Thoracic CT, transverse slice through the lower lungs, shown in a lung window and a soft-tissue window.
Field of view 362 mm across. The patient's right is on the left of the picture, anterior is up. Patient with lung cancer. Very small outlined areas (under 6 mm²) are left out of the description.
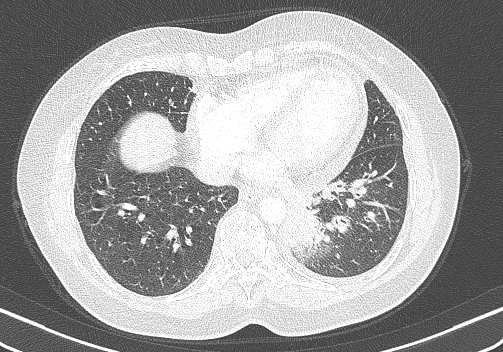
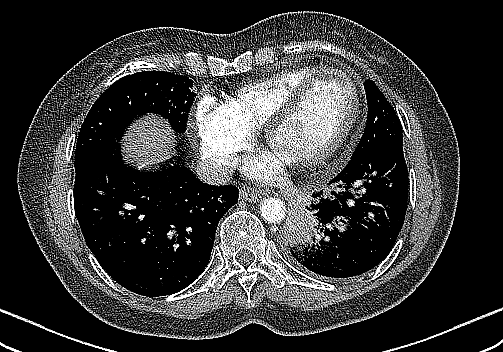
- Findings: This slice shows a solid mass in the lower left lung, about 4.2 x 2.5 cm.
- Appearance: It has a median attenuation of about 90 HU.
- Impression: In keeping with the known lung cancer.